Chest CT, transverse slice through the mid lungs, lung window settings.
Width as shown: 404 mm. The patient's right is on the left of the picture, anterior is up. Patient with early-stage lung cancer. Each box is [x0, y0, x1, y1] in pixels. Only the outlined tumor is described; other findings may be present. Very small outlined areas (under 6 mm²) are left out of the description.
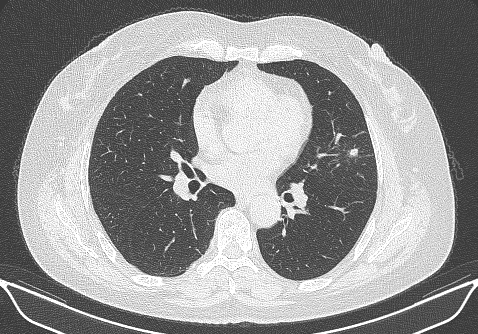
There is a nodule within the mid left lung, with aerated lung around it, measuring about 12 x 9 mm on this slice. The tumor is larger on the slices below. It lies within [345, 147, 358, 157].